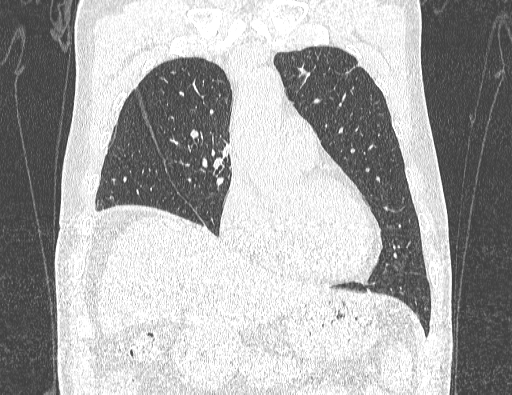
Thoracic CT, coronal reconstruction, lung window settings.
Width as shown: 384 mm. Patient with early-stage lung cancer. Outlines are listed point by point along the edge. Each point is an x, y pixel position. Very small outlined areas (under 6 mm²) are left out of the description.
On this image: This plane shows a nodule within the upper left lung, with aerated lung around it, about 18 x 9 mm. Outline: 355,64 357,65 356,70 352,72 351,75 348,76 346,79 343,76 337,75 338,71 342,71 343,68 344,69 345,67 353,68.
IMPRESSION: This is the known early-stage lung cancer.